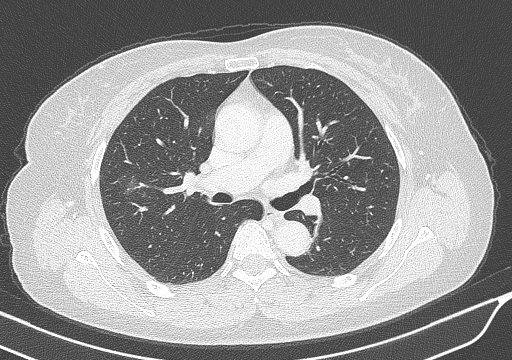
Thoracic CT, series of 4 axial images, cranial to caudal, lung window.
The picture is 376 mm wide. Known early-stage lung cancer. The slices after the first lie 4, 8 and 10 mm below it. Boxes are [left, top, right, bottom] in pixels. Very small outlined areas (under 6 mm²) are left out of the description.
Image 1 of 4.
There is a nodule in the mid right lung, surrounded by aerated lung, measuring about 22 x 19 mm on this slice. Its bounding box is [121, 173, 146, 198].
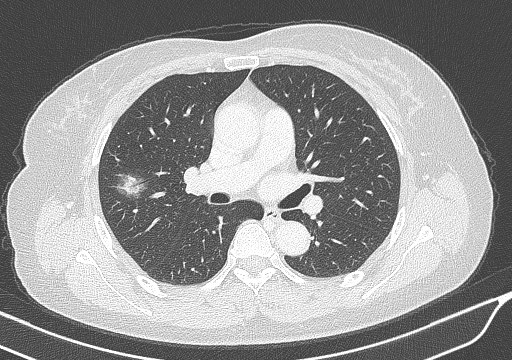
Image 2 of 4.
At this level it is about 2.3 x 2.1 cm. Position: [117, 173, 146, 201].
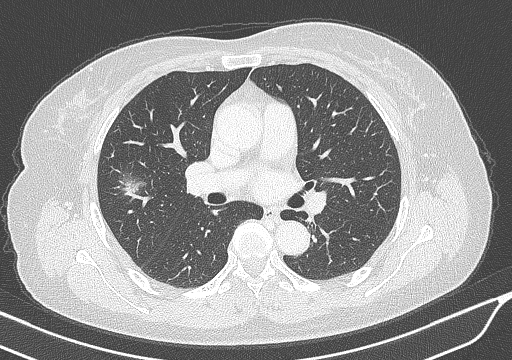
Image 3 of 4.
At this level it is about 21 x 17 mm. Location on the image: [118, 174, 145, 194].
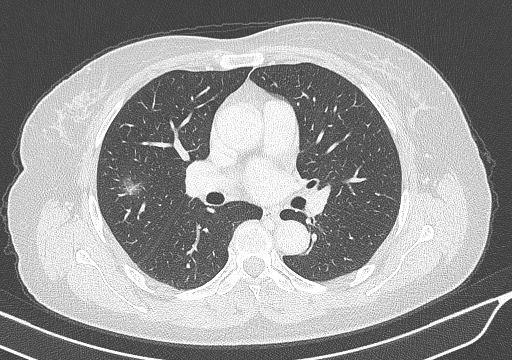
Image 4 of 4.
At this level it is about 1.7 x 1.5 cm. Its bounding box is [120, 177, 142, 194].
IMPRESSION: Nodule measuring 23 by 21 mm on its widest slice and 19 mm from top to bottom, volume about 3.3 mL. In keeping with the known early-stage lung cancer.